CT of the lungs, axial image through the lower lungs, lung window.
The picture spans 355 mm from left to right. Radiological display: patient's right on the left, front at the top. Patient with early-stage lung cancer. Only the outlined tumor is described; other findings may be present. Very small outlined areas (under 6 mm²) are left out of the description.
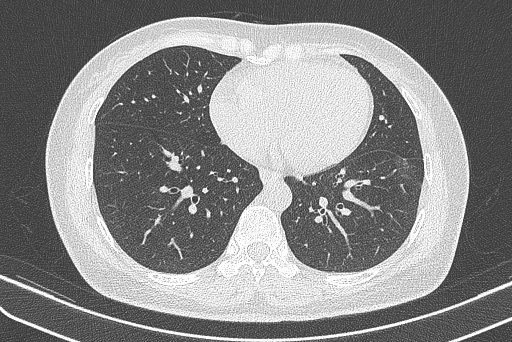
- Findings: There is a nodule within the lower left lung, with aerated lung around it, measuring about 17 x 9 mm on this slice. The tumor is larger on the slices below.